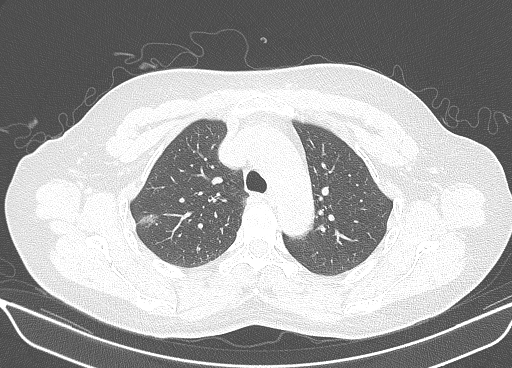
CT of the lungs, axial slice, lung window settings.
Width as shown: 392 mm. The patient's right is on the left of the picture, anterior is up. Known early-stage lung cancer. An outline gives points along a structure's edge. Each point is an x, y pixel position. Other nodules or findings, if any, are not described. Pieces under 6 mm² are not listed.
Description: A nodule is seen within the upper right lung, with aerated lung around it; it measures about 1.8 x 1.2 cm here. Its edge follows (147, 212) (153, 212) (160, 215) (160, 219) (157, 221) (155, 225) (149, 224) (147, 226) (145, 225) (142, 226) (140, 224) (139, 219) (143, 214).
Summary: In keeping with the known early-stage lung cancer.